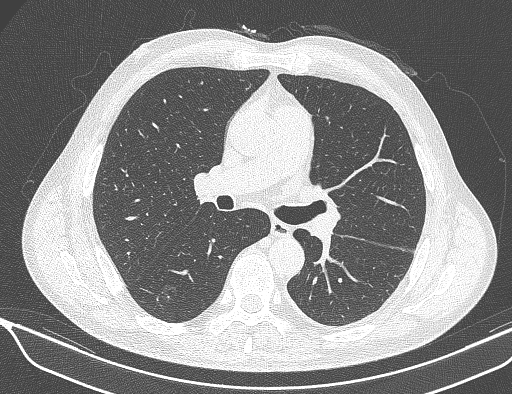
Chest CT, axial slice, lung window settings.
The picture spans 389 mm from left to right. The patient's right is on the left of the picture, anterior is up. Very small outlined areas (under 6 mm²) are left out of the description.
Findings: A ground-glass nodule is seen in the mid right lung, surrounded by aerated lung, posteriorly; it measures about 17 x 13 mm here.
Impression: Primary lung cancer should be considered.